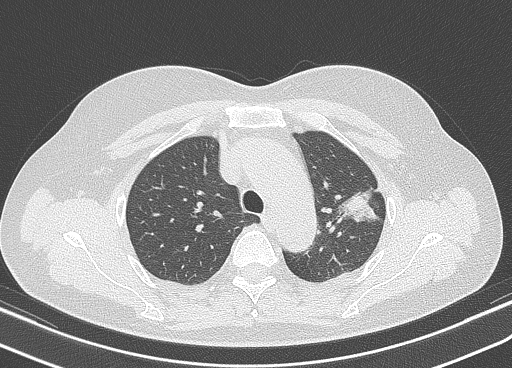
Thoracic CT, axial image, lung window (level -600, width 1600 HU).
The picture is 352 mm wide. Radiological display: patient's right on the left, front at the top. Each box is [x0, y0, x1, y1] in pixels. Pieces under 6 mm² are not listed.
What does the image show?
A mass is seen within the upper left lung, with aerated lung around it; it measures about 3.0 x 2.7 cm here. Concerning for primary lung cancer.
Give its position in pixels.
Location on the image: [336, 190, 378, 224].